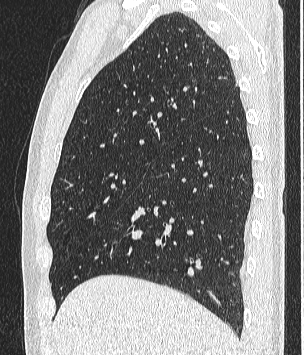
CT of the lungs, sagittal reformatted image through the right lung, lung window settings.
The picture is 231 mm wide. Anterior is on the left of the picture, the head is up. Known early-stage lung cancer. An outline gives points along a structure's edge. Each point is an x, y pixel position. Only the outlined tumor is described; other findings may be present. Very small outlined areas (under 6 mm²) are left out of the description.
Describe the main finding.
A nodule is seen in the upper right lung, surrounded by aerated lung; it measures about 11 by 5 mm here. This plane passes near the tumor's edge.
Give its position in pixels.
Outline: (191, 76) (191, 87) (190, 89) (187, 89) (186, 84) (190, 82).